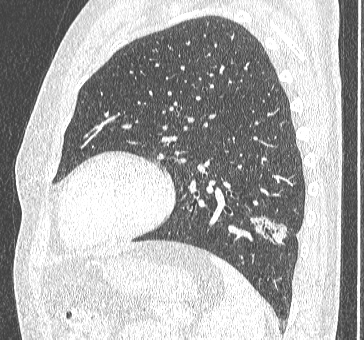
Thoracic CT, sagittal reformat through the left lung, lung window.
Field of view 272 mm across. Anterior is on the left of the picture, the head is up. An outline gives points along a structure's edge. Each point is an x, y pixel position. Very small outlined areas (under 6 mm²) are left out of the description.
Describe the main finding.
This plane shows a mass in the lower left lung, surrounded by aerated lung, toward the back, about 31 by 20 mm. Suspicious for primary lung cancer.
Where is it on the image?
Its outline runs through (255, 214) (266, 214) (267, 217) (271, 217) (275, 222) (277, 221) (279, 223) (283, 223) (284, 226) (288, 226) (288, 232) (284, 234) (282, 242) (278, 245) (274, 245) (272, 242) (262, 240) (262, 233) (257, 232) (257, 223) (250, 222) (250, 217) (254, 217).